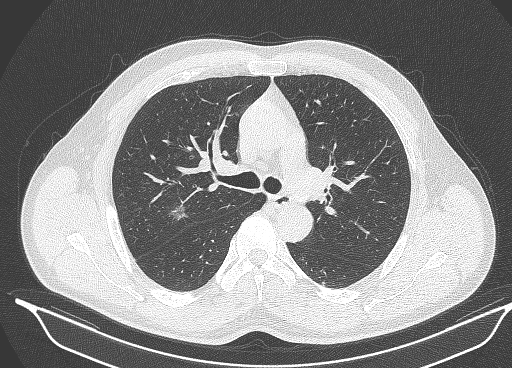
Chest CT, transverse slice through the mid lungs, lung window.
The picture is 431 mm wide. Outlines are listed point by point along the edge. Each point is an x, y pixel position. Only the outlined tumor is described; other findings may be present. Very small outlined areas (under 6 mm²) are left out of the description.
A nodule is seen in the mid right lung, surrounded by aerated lung; it measures about 17 by 15 mm here. Outline: 179,204 185,206 187,209 188,217 187,219 183,221 175,219 174,217 172,217 170,212 171,209 173,208 173,206 175,205 177,206. Suspicious for primary lung cancer.